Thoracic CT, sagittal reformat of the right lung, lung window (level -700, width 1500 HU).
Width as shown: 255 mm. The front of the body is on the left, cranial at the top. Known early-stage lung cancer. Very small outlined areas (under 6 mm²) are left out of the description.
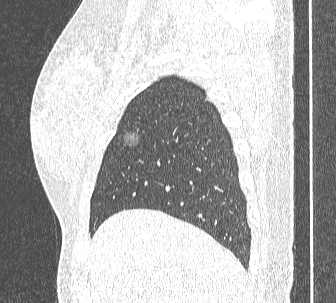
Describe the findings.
There is a nodule within the mid right lung, with aerated lung around it, toward the front, measuring about 15 by 15 mm on this plane. In keeping with the known early-stage lung cancer.